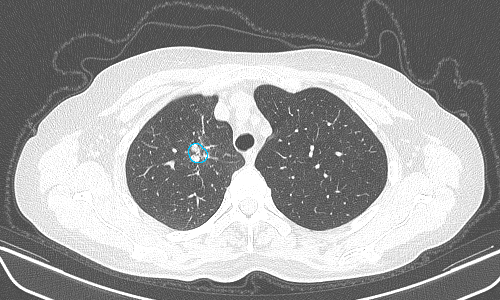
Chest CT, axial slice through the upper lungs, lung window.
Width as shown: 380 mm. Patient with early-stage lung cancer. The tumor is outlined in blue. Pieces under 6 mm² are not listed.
Description: This slice shows a lesion in the upper right lung, surrounded by aerated lung, about 15 by 12 mm. The tumor is larger on the slices above.